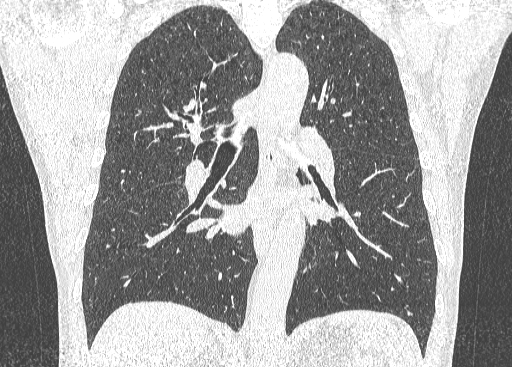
CT of the lungs, coronal reconstruction, lung window settings.
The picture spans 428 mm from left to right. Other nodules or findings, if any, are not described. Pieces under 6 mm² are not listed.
There is a nodule within the mid right lung, measuring about 16 x 11 mm on this plane. Suspicious for primary lung cancer.